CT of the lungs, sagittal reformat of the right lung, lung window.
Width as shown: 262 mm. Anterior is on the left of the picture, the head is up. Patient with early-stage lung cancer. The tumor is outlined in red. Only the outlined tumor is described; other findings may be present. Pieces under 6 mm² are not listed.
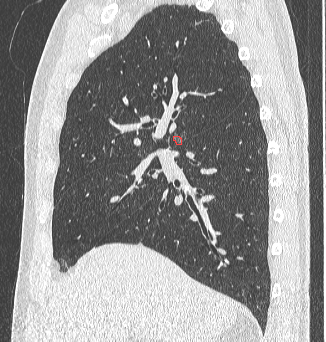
On this image: A nodule is seen within the mid right lung, with aerated lung around it; it measures about 8 by 5 mm here. This plane passes near the tumor's edge.